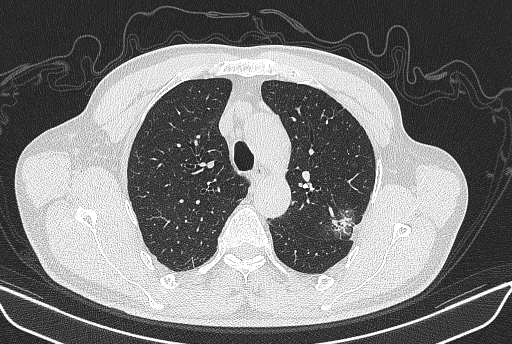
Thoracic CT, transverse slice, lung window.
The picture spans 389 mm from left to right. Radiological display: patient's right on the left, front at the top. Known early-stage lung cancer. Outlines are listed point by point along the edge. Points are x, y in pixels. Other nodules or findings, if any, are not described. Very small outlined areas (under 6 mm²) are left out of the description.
{"findings": "Nodule in the left lung, posteriorly, about 26 by 21 mm in this plane.", "position": "344,206 349,207 354,214 355,224 354,232 353,234 347,237 337,237 333,234 330,228 330,220 335,211.", "impression": "This is the known early-stage lung cancer."}